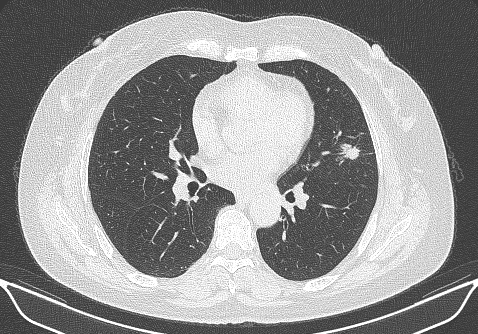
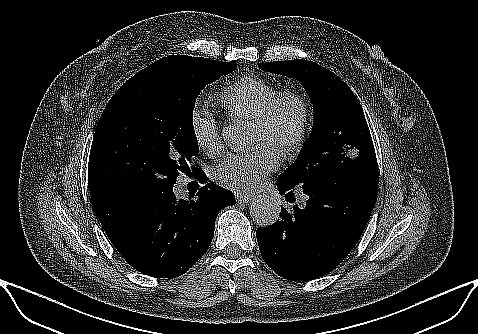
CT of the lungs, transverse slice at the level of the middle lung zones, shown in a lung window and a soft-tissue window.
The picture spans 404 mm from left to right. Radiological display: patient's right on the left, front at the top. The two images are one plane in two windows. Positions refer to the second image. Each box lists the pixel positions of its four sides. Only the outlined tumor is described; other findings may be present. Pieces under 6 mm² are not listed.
This slice shows a solid nodule in the mid left lung, surrounded by aerated lung, about 1.8 x 1.4 cm. Its bounding box is left=342, top=144, right=360, bottom=160. Suspicious for primary lung cancer.